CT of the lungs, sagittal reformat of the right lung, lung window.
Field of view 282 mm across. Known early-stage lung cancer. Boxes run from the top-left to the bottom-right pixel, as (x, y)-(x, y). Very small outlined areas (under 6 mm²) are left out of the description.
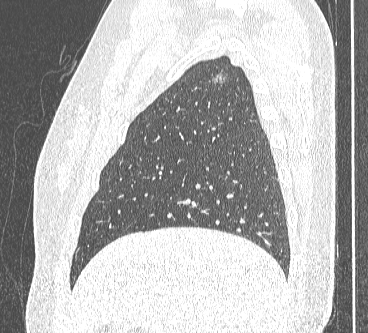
FINDINGS: This plane shows a nodule in the upper right lung, surrounded by aerated lung, about 1.2 x 1.1 cm. It lies within (213, 73)-(226, 83).
Summary: This is the known early-stage lung cancer.